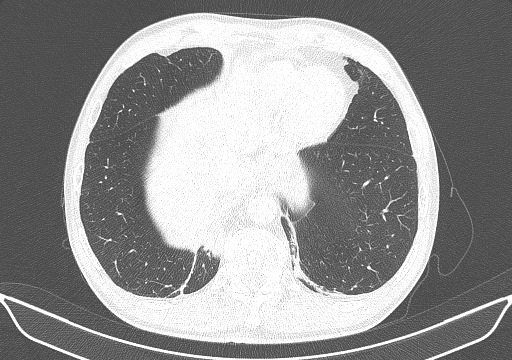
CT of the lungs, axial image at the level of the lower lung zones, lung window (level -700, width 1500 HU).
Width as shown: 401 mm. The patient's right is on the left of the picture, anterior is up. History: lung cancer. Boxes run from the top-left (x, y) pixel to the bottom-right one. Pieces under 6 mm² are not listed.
A lesion is seen in the lower right lung, posteriorly; it measures about 11 x 7 mm here. This slice lies near the lower end of the tumor. Location on the image: (204, 237) to (212, 250).